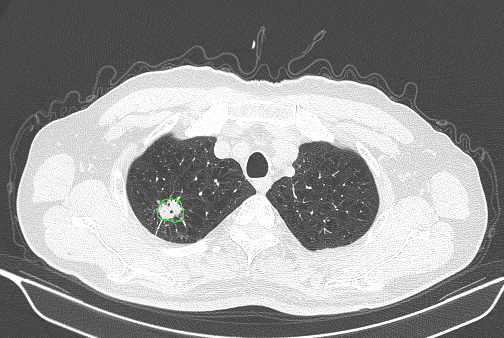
CT of the lungs, axial image, lung window settings.
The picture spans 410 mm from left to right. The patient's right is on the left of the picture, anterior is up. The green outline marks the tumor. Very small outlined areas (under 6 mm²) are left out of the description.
Solid nodule within the upper right lung, with aerated lung around it, about 21 by 18 mm in this plane. Suspicious for primary lung cancer.